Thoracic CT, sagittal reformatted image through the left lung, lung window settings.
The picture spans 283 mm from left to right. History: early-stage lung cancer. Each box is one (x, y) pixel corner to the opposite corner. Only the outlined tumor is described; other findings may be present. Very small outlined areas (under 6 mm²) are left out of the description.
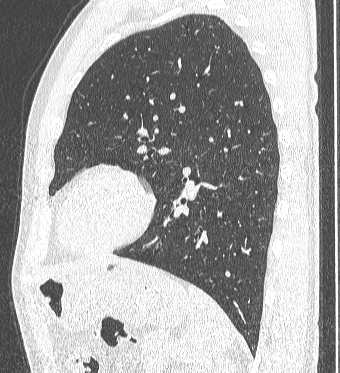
FINDINGS: The outlined tumor is cut in two separate parts on this plane. The tumor lies in the mid left lung, surrounded by aerated lung, posteriorly. Part 1 measures about 4 by 4 mm. Part 2 measures about 4 x 4 mm. This plane passes near the tumor's edge. Part 1. Location on the image: (219, 184) to (222, 186). Part 2. Position: (226, 185) to (228, 188).